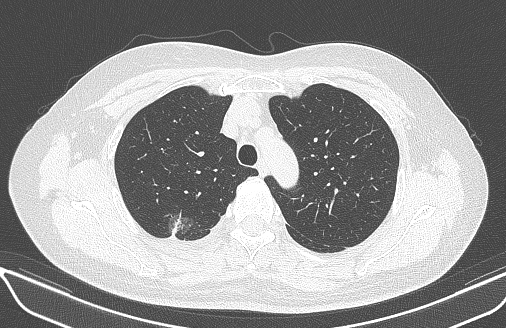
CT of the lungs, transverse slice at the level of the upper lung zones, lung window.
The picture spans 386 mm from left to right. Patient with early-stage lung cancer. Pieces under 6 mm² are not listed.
There is a lesion in the upper right lung, surrounded by aerated lung, posteriorly, measuring about 21 x 16 mm on this slice. In keeping with the known early-stage lung cancer.